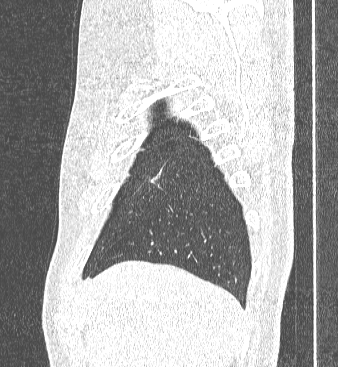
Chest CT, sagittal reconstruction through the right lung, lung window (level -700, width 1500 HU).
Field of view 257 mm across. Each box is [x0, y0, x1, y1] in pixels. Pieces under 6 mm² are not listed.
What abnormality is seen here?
A nodule is seen in the mid right lung, surrounded by aerated lung; it measures about 6 x 5 mm here. This plane passes near the tumor's edge.
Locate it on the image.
It lies within [153, 174, 158, 179].